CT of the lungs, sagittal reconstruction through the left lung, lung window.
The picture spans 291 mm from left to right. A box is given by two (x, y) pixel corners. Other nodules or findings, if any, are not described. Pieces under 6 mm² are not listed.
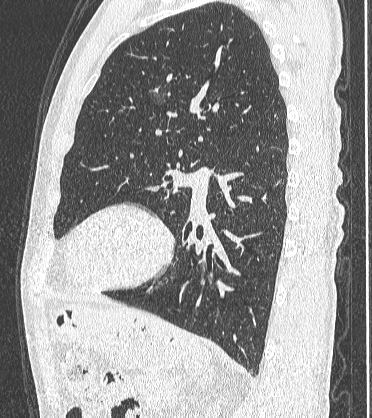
{"findings": "Ground-glass nodule within the upper left lung, with aerated lung around it, about 2.2 x 2.0 cm in this plane.", "position": "(150, 83)-(176, 104).", "impression": "Concerning for primary lung cancer."}